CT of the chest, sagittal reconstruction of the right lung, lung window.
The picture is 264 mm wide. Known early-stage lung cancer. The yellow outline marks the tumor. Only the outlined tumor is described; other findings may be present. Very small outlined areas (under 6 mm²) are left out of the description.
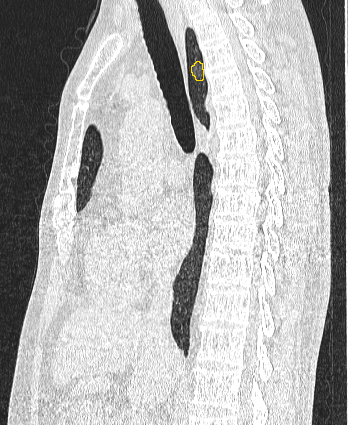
{"findings": "A nodule is seen within the upper right lung; it measures about 14 x 9 mm here. This plane passes near the tumor's edge."}